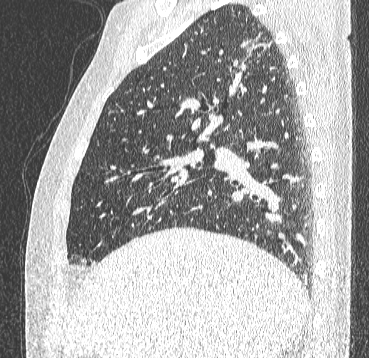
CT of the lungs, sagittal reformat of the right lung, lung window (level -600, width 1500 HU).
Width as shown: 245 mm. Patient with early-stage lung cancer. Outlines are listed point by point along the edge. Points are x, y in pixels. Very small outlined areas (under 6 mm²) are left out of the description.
Two separate areas of tumor are outlined on this plane. The tumor lies within the upper right lung, with aerated lung around it. Part 1 measures about 18 by 14 mm. Part 2 measures about 13 by 9 mm. Part 1. Its outline runs through (253, 35) (257, 36) (258, 42) (268, 41) (269, 47) (267, 49) (265, 47) (264, 52) (262, 53) (250, 53) (249, 55) (246, 55) (245, 42) (248, 39) (251, 39). Part 2. Outline: (233, 59) (238, 59) (241, 63) (243, 60) (247, 60) (247, 70) (240, 70) (236, 65) (233, 65). This is the known early-stage lung cancer.